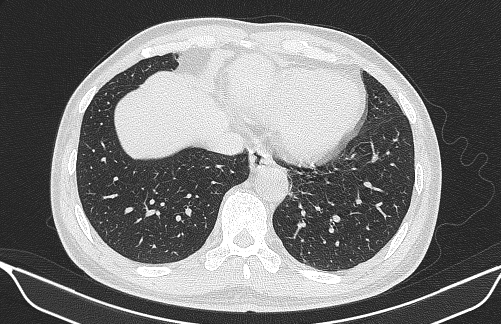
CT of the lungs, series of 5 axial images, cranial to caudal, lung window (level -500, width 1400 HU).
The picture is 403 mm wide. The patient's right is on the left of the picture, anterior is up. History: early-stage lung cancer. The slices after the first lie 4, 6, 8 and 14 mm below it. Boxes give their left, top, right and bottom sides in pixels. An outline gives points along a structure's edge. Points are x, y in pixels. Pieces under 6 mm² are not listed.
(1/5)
A nodule is seen within the lower left lung; it measures about 9 x 6 mm here. This slice lies near the upper end of the tumor. Its bounding box is left=288, top=190, right=297, bottom=199.
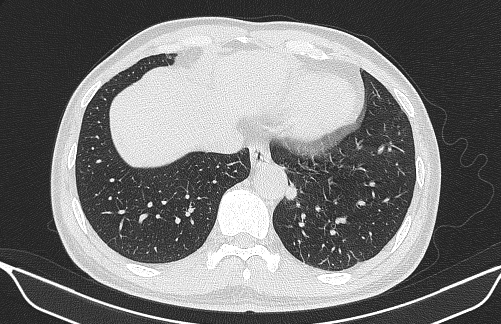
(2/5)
Solid nodule within the lower left lung, about 13 x 12 mm in this plane. Location on the image: left=284, top=185, right=297, bottom=200.
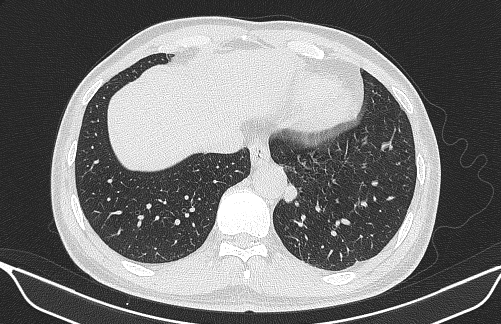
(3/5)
At this level it is about 1.7 x 1.2 cm. Position: left=282, top=183, right=297, bottom=203.
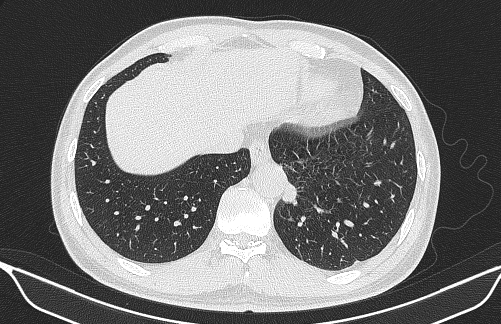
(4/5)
The solid nodule measures about 1.8 x 1.5 cm here. It lies within left=282, top=183, right=297, bottom=204.
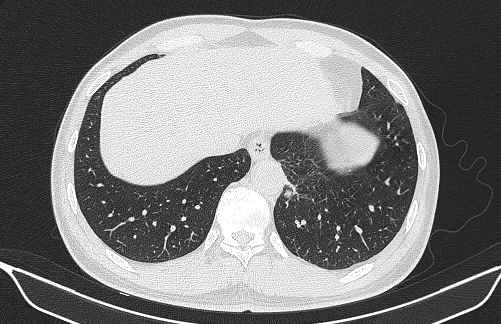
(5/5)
The nodule measures about 1.2 x 1.1 cm here. Its edge follows (292, 186) (292, 189) (295, 191) (296, 194) (292, 196) (290, 200) (287, 197) (285, 198) (283, 195) (285, 193) (286, 188) (289, 189).
Summary: The solid nodule measures 18 x 15 mm at its widest and spans 17 mm craniocaudally. In keeping with the known early-stage lung cancer.